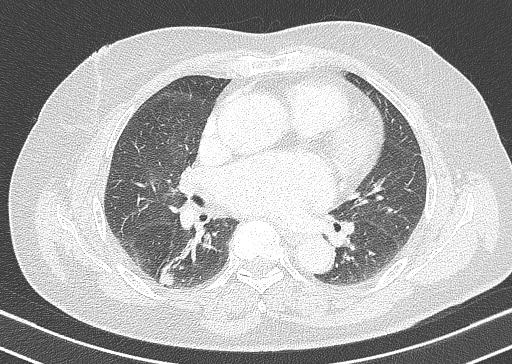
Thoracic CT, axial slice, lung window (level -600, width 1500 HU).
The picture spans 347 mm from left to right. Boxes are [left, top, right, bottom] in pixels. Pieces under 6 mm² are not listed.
On this image: This slice shows a lesion within the mid right lung, posteriorly, about 16 x 12 mm. The tumor is larger on the slices below. Position: [159, 263, 177, 283].